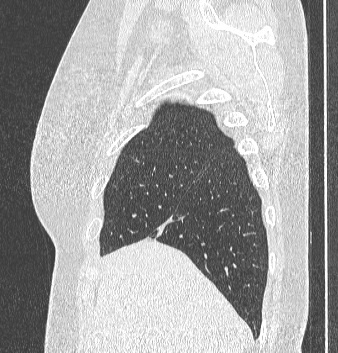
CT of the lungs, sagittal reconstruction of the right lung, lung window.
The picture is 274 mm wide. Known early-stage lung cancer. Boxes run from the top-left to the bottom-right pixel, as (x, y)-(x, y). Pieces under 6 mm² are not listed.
On this image: A nodule is seen in the lower right lung, surrounded by aerated lung; it measures about 6 by 6 mm here. This plane passes near the tumor's edge. It lies within (168, 217)-(173, 222).